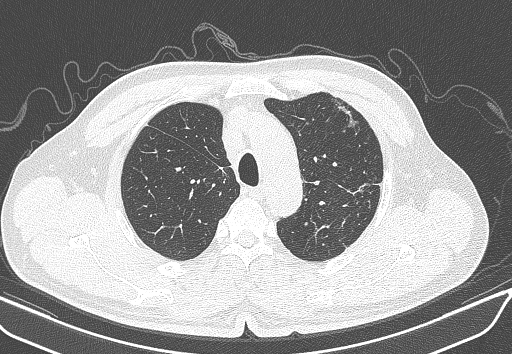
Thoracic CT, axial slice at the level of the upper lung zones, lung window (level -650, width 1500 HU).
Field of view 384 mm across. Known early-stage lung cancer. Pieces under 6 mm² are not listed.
On this image: A nodule is seen within the upper left lung, with aerated lung around it, anteriorly; it measures about 17 by 12 mm here.
Impression: In keeping with the known early-stage lung cancer.